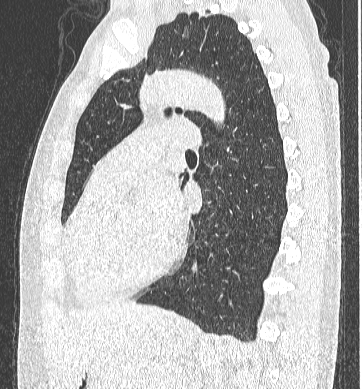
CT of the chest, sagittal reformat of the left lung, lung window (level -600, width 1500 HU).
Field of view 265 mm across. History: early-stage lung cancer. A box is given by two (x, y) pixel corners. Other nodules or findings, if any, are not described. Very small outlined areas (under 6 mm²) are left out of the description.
FINDINGS: There is a lesion in the upper left lung, measuring about 6 by 4 mm on this plane. Only the margin of the tumor lies in this plane. Position: (185, 30)-(189, 37).